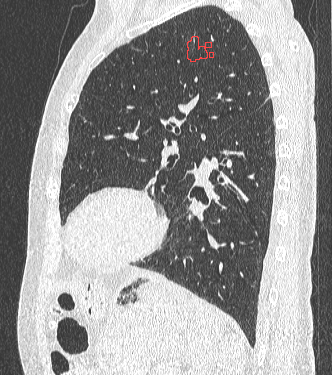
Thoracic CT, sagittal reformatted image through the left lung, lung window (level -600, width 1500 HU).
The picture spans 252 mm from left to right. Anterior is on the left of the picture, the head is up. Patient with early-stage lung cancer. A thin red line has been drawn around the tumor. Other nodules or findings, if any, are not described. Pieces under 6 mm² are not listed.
Three separate areas of tumor are outlined on this plane. The tumor lies in the upper left lung, surrounded by aerated lung. Part 1 measures about 19 by 16 mm. Part 2 measures about 5 by 4 mm. Part 3 measures about 4 by 3 mm. Only the margin of the tumor lies in this plane.